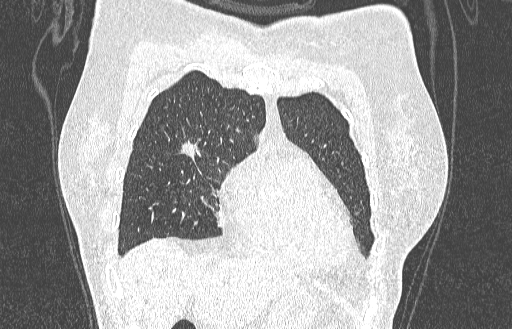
CT of the lungs, coronal reformatted image, lung window.
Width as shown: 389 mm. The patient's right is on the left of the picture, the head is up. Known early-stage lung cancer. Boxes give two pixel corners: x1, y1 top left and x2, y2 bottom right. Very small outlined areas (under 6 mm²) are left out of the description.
Solid nodule within the mid right lung, with aerated lung around it, about 17 by 16 mm in this plane. It lies within x1=181 y1=140 x2=199 y2=157. This is the known early-stage lung cancer.